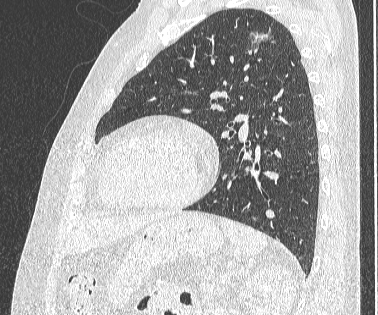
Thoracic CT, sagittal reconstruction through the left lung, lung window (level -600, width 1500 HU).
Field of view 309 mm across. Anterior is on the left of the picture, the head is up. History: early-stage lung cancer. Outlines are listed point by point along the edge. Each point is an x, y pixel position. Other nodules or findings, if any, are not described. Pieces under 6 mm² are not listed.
Findings: A nodule is seen within the upper left lung, with aerated lung around it, toward the back; it measures about 22 by 16 mm here. Outline: 266,28 269,28 272,33 270,41 266,43 259,44 258,47 256,44 254,47 253,45 249,43 250,35 252,31 264,32.
IMPRESSION: This is the known early-stage lung cancer.